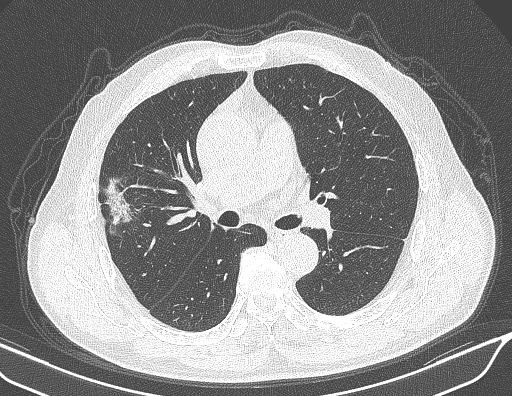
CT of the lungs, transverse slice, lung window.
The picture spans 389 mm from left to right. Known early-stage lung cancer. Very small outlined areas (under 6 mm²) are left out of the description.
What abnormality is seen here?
This slice shows a mass in the mid right lung, surrounded by aerated lung, about 33 by 27 mm. In keeping with the known early-stage lung cancer.